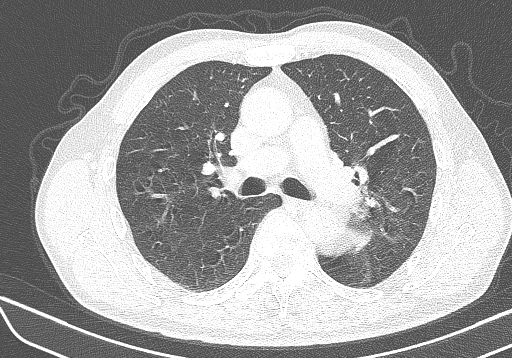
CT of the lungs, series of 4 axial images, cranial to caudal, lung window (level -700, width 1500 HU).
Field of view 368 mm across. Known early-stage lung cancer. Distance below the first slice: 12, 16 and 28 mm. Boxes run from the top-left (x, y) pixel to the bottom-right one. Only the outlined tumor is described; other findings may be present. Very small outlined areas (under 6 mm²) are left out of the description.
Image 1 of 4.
The outlined tumor is cut in two separate parts on this slice. The tumor lies within the mid left lung, toward the back. Part 1 measures about 33 by 16 mm. Part 2 measures about 6 x 6 mm. This slice lies near the upper end of the tumor. Part 1. Its bounding box is (339, 208) to (366, 248). Part 2. Location on the image: (359, 212) to (366, 218).
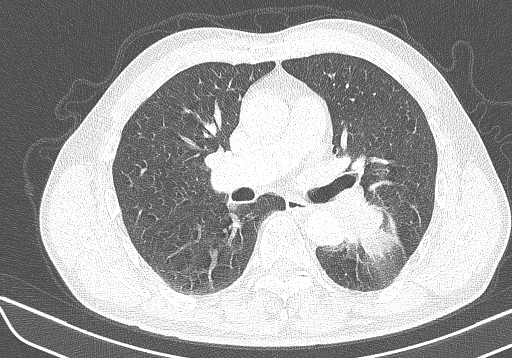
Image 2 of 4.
Solid mass in the mid left lung, posteriorly, about 47 by 34 mm in this plane. Its bounding box is (338, 198) to (390, 254).
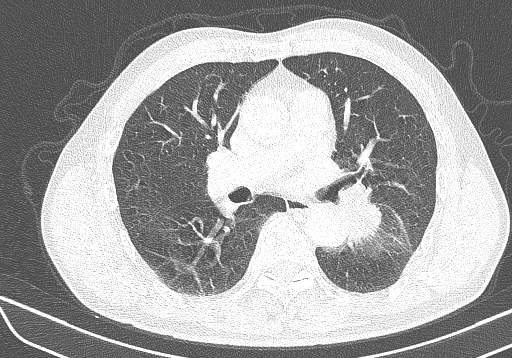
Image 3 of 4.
The solid mass measures about 40 x 30 mm here. Position: (338, 196) to (381, 244).
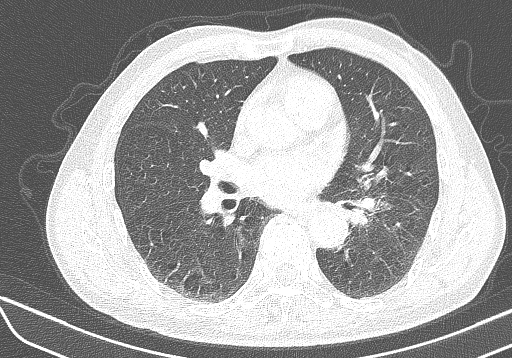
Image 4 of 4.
It measures about 2.4 x 1.5 cm on this slice. The tumor is larger on the slices above. Its bounding box is (339, 206) to (369, 230).
IMPRESSION: The solid mass measures 47 by 34 mm at its widest and spans 36 mm craniocaudally. In keeping with the known early-stage lung cancer.